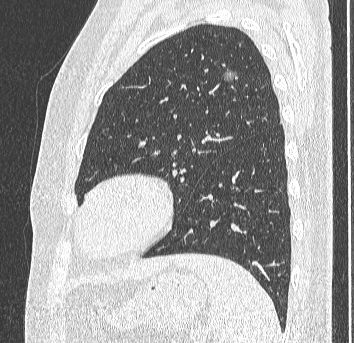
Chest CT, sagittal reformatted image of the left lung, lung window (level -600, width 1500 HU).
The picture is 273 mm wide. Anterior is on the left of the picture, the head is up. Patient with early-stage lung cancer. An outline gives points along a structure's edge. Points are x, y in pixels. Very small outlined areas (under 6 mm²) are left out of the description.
- Findings: This plane shows a nodule in the upper left lung, surrounded by aerated lung, posteriorly, about 16 x 13 mm.
- Position: 227,67 230,67 231,69 235,70 239,74 239,78 236,80 235,85 233,85 232,81 229,83 223,78 224,71.
- Impression: This is the known early-stage lung cancer.